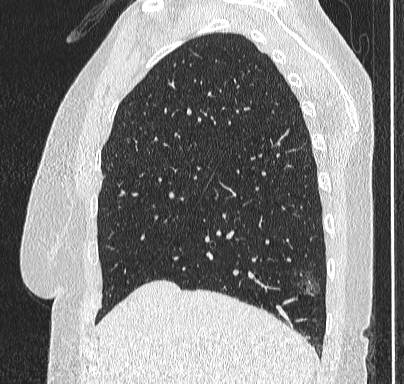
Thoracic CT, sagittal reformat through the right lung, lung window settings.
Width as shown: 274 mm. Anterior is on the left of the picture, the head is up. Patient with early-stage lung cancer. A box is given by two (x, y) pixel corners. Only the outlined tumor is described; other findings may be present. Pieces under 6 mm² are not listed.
A pure ground-glass nodule is seen in the lower right lung, surrounded by aerated lung, toward the back; it measures about 24 x 16 mm here. Location on the image: (295, 269)-(320, 299). In keeping with the known early-stage lung cancer.